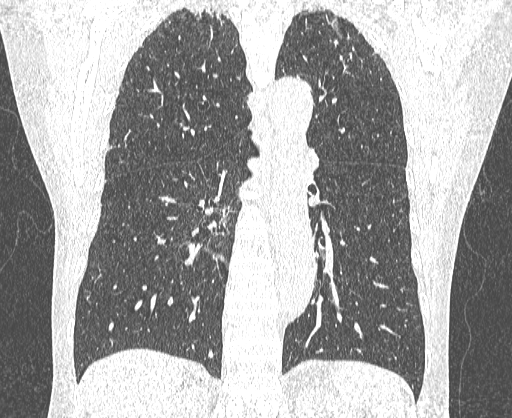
CT of the lungs, coronal reformatted image, lung window (level -700, width 1500 HU).
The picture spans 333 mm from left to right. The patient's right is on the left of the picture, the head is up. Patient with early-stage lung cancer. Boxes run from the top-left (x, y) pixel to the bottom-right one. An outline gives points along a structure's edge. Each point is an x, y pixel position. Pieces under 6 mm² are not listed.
On this image: The outlined tumor is cut in two separate parts on this plane. The tumor lies in the mid right lung. Part 1 measures about 17 x 12 mm. Part 2 measures about 3 x 3 mm. This plane passes near the tumor's edge. Part 1. Outline: 213,197 218,197 221,205 223,203 226,203 227,208 226,210 223,210 222,208 220,210 213,210 211,208 210,210 206,211 207,214 210,214 210,216 208,217 203,214 203,205 204,203 211,204. Part 2. Location on the image: (217, 231) to (220, 234).